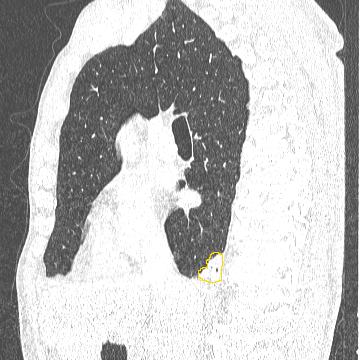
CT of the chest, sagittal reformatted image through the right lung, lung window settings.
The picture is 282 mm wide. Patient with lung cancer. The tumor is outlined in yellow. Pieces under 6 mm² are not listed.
This plane shows a lesion within the right lung, about 25 by 19 mm. This plane passes near the tumor's edge.